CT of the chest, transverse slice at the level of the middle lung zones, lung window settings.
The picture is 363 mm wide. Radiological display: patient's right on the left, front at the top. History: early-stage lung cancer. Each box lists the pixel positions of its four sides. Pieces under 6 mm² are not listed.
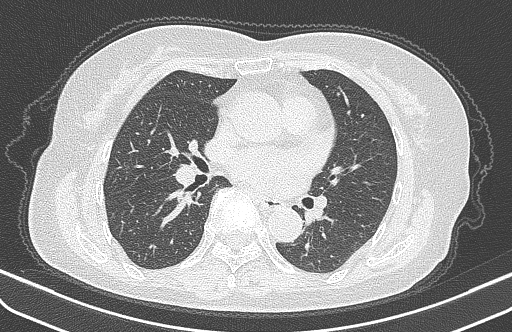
FINDINGS: A nodule is seen in the mid right lung, surrounded by aerated lung; it measures about 8 by 6 mm here. This slice lies near the upper end of the tumor. It lies within left=119, top=162, right=127, bottom=170.